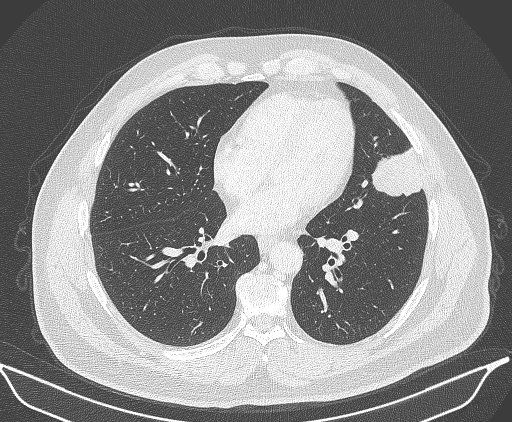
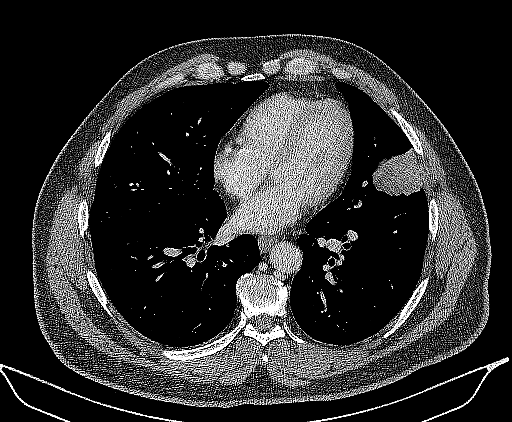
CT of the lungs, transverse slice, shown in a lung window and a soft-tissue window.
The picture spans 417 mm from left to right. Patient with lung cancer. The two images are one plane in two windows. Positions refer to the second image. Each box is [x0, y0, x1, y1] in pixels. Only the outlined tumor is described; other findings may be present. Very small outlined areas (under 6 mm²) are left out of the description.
Solid mass in the left lung, about 4.5 x 4.4 cm in this plane. It has a median density of about 30 HU. Location on the image: [370, 148, 423, 198]. This is the known lung cancer.